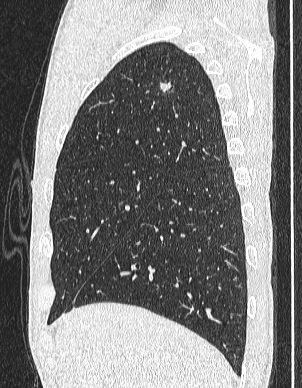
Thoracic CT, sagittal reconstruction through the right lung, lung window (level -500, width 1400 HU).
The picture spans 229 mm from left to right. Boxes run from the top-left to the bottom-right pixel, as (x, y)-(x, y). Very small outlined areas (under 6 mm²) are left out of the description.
There is a nodule in the upper right lung, surrounded by aerated lung, measuring about 17 x 14 mm on this plane. Position: (159, 79)-(176, 94). Suspicious for primary lung cancer.